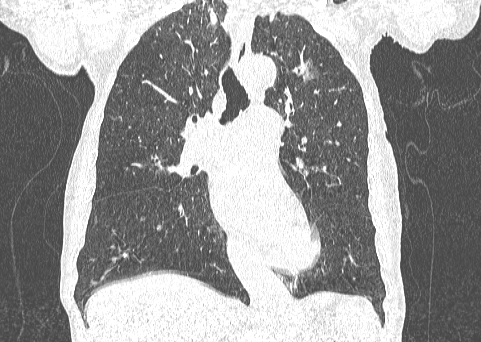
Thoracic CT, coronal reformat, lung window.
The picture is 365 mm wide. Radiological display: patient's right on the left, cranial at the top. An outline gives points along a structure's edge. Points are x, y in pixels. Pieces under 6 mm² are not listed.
Description: This plane shows a nodule within the upper left lung, with aerated lung around it, about 21 by 16 mm. Outline: (305, 59) (314, 59) (315, 69) (317, 74) (317, 77) (314, 80) (314, 83) (302, 83) (301, 67).
Summary: Suspicious for primary lung cancer.